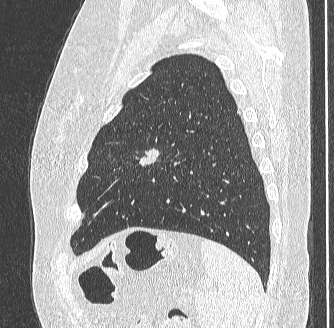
CT of the chest, sagittal reconstruction of the left lung, lung window (level -600, width 1500 HU).
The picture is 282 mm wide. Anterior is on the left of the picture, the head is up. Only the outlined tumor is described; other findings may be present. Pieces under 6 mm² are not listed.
- Findings: A solid nodule is seen in the mid left lung, surrounded by aerated lung; it measures about 2.0 x 1.4 cm here.
- Impression: Concerning for primary lung cancer.